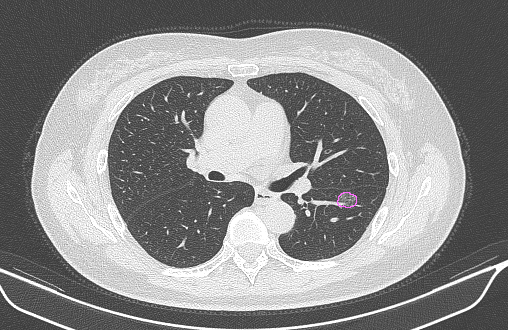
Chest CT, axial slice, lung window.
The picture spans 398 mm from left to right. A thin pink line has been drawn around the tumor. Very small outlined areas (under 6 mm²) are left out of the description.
On this image: A nodule is seen within the mid left lung, with aerated lung around it; it measures about 1.5 x 1.2 cm here.
IMPRESSION: Concerning for primary lung cancer.